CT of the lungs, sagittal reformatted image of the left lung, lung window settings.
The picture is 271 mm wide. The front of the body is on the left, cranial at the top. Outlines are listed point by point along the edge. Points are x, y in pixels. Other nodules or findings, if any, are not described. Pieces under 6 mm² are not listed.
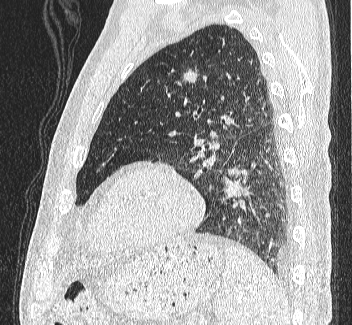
FINDINGS: This plane shows a solid nodule in the upper left lung, surrounded by aerated lung, about 15 x 12 mm. Outline: 188,66 191,66 192,69 198,74 197,82 186,83 186,79 183,77 183,71 186,71.
Conclusion: Concerning for primary lung cancer.